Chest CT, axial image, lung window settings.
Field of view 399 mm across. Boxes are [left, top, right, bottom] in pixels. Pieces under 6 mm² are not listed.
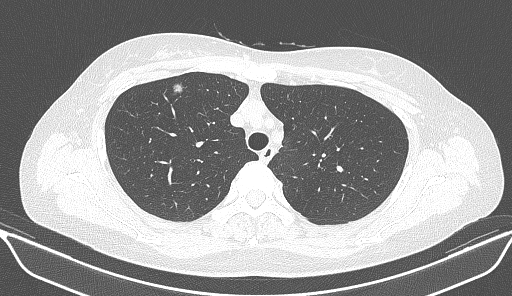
This slice shows a nodule within the upper right lung, with aerated lung around it, toward the front, about 12 x 9 mm. Location on the image: [172, 83, 183, 97]. Concerning for primary lung cancer.